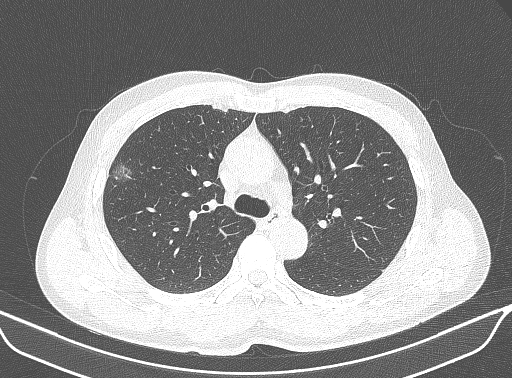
Thoracic CT, axial slice, lung window settings.
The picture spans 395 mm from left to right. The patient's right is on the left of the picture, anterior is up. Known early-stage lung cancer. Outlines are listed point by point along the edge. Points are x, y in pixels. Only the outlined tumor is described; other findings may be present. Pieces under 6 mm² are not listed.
This slice shows a nodule within the right lung, about 18 by 14 mm. Outline: 117,165 125,165 132,170 131,175 132,177 127,182 120,181 112,177 110,172. This is the known early-stage lung cancer.